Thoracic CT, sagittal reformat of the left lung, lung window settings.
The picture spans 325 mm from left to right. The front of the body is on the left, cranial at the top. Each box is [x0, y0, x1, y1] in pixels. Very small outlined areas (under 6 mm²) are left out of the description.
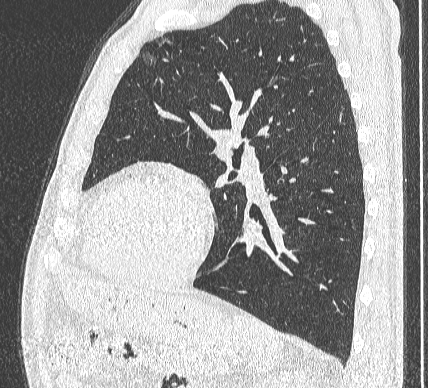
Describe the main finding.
Two separate areas of tumor are outlined on this plane. The tumor lies within the upper left lung, with aerated lung around it, anteriorly. Part 1 measures about 16 by 12 mm. Part 2 measures about 5 x 3 mm. Only the margin of the tumor lies in this plane.
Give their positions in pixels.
Part 1. Its bounding box is [144, 53, 163, 65]. Part 2. Position: [157, 42, 160, 48].